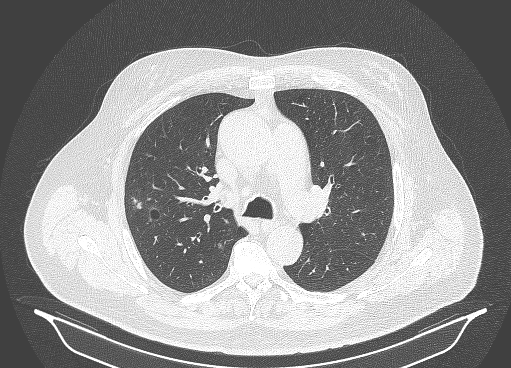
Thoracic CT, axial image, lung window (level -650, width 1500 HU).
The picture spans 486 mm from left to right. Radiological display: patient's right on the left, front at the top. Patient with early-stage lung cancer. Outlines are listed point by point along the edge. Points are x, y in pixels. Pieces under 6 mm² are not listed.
Description: Nodule in the right lung, surrounded by aerated lung, about 1.5 x 1.4 cm in this plane. Its edge follows 138,197 145,201 143,205 141,206 142,208 141,210 138,207 137,208 133,207 132,206 133,204 131,202 133,198 137,198.
Summary: In keeping with the known early-stage lung cancer.